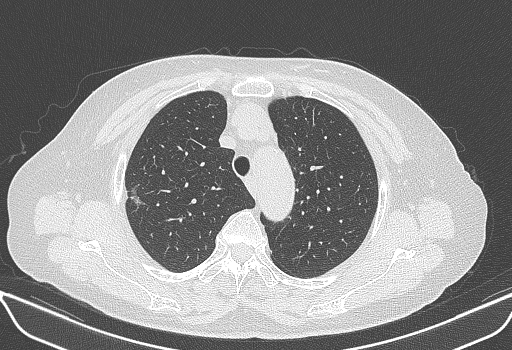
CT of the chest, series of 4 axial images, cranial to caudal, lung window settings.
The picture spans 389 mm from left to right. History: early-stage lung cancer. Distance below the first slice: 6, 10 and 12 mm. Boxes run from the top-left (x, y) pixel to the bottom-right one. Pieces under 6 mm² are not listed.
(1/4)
Two separate areas of tumor are outlined on this slice. The tumor lies within the right lung, with aerated lung around it. Part 1 measures about 13 by 8 mm. Part 2 measures about 5 by 5 mm. The tumor is larger on the slices below. Part 1. Its bounding box is (132, 188) to (143, 202). Part 2. Position: (140, 187) to (145, 192).
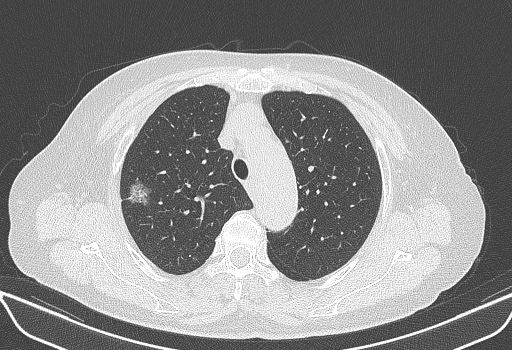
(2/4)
A nodule is seen within the right lung, with aerated lung around it; it measures about 23 by 17 mm here.
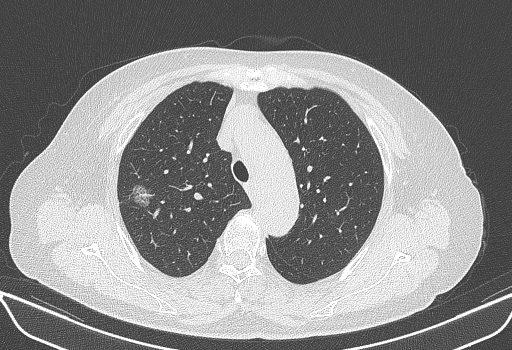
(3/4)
The nodule measures about 20 x 13 mm here.
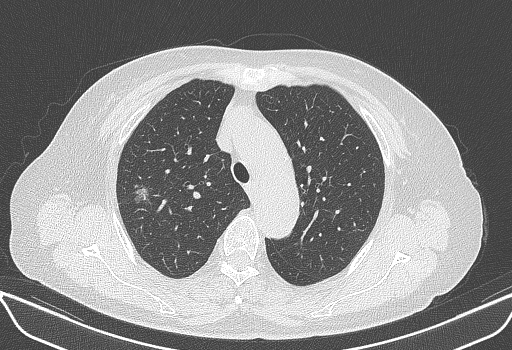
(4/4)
The nodule measures about 17 x 12 mm here.
Impression: The nodule measures 2.3 x 1.7 cm at its widest and spans 17 mm craniocaudally. In keeping with the known early-stage lung cancer.